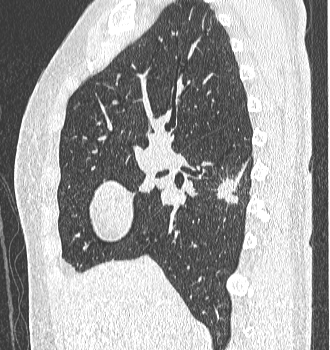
CT of the chest, sagittal reconstruction through the right lung, lung window.
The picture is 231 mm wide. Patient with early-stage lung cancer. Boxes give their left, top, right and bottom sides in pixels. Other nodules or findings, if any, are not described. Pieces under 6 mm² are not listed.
A nodule is seen in the right lung, posteriorly; it measures about 2.4 x 1.8 cm here. It lies within left=216, top=170, right=240, bottom=202. This is the known early-stage lung cancer.